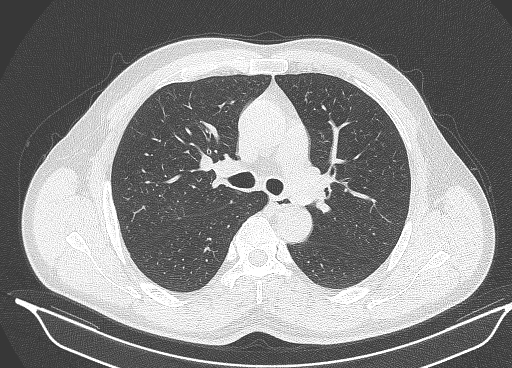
Thoracic CT, transverse slice through the mid lungs, lung window settings.
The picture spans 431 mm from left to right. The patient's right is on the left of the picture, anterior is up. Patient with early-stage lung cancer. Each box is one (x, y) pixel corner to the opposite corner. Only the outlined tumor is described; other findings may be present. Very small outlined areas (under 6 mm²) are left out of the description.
On this image: Nodule in the mid right lung, surrounded by aerated lung, about 9 by 8 mm in this plane. The tumor is larger on the slices above. Its bounding box is (173, 208) to (181, 217).